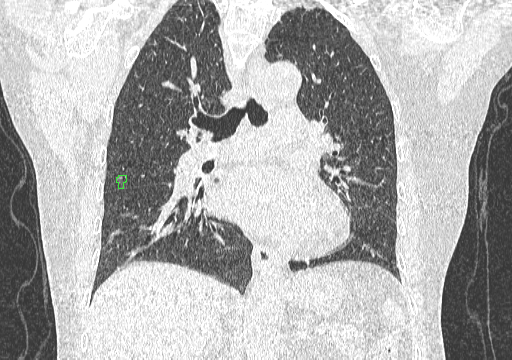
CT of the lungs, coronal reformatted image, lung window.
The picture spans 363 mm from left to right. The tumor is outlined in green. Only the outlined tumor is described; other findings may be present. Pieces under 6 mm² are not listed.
Nodule in the mid right lung, surrounded by aerated lung, about 10 x 7 mm in this plane. Suspicious for primary lung cancer.